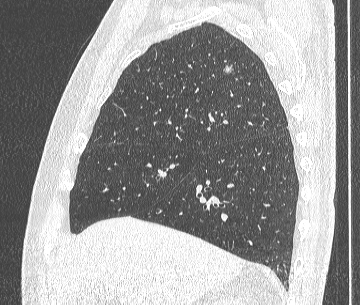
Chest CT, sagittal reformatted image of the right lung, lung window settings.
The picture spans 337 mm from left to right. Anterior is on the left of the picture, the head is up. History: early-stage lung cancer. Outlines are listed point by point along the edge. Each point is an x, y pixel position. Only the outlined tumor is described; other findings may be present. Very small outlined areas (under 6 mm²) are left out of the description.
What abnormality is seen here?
This plane shows a nodule in the upper right lung, surrounded by aerated lung, toward the back, about 14 x 14 mm. In keeping with the known early-stage lung cancer.
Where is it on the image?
Outline: (226, 63) (228, 64) (232, 63) (233, 66) (236, 69) (232, 72) (232, 76) (230, 75) (228, 76) (225, 73) (223, 74) (223, 68).